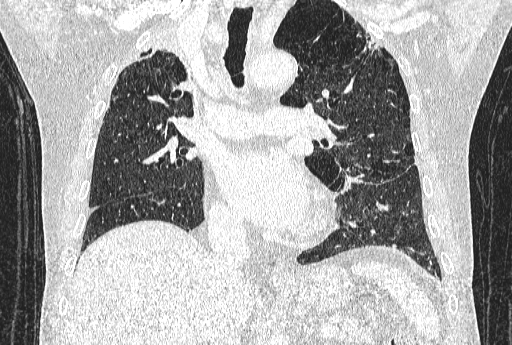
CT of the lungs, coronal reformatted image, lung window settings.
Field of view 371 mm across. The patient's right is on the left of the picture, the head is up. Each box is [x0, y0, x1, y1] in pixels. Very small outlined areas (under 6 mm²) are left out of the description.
- Findings: There is a nodule in the upper left lung, measuring about 1.3 x 1.1 cm on this plane.
- Position: It lies within [366, 35, 379, 51].
- Impression: Suspicious for primary lung cancer.